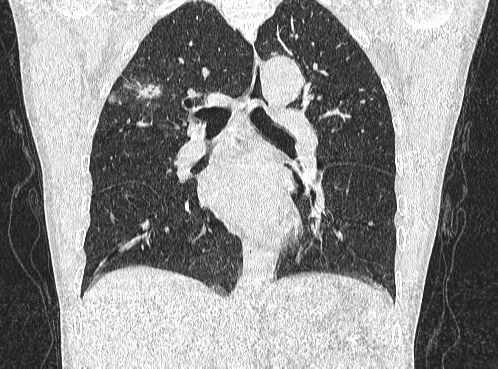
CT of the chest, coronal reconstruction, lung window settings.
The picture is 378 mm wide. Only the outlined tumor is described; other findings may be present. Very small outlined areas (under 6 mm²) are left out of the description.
Findings: Lesion in the right lung, surrounded by aerated lung, about 29 x 17 mm in this plane.
Impression: Primary lung cancer should be considered.